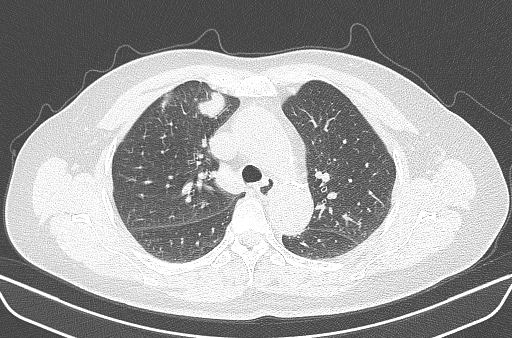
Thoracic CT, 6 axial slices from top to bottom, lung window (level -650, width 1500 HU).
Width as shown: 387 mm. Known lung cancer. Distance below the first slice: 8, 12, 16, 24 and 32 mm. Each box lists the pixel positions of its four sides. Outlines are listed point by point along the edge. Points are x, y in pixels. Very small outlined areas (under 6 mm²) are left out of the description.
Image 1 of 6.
There is a lesion within the right lung, toward the front, measuring about 2.2 x 2.0 cm on this slice. This slice lies near the upper end of the tumor. It lies within left=198, top=93, right=224, bottom=118.
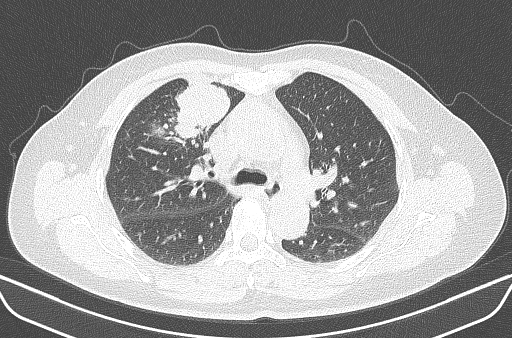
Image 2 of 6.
The solid mass measures about 54 x 41 mm here. It lies within left=174, top=79, right=229, bottom=143.
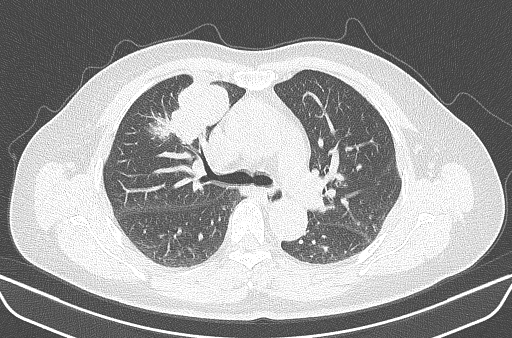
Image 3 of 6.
This slice shows a solid mass within the mid right lung, anteriorly, about 5.4 x 3.9 cm. It lies within left=169, top=79, right=229, bottom=143.
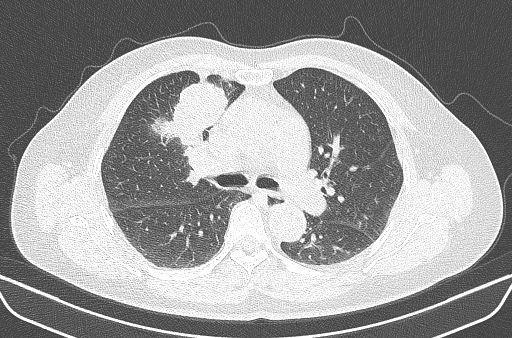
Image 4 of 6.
The solid mass measures about 51 x 36 mm here. Position: left=173, top=80, right=227, bottom=139.
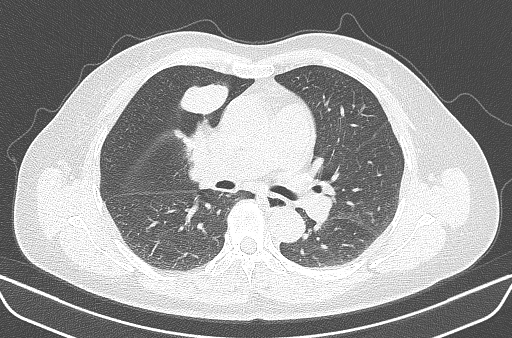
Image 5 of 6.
The outlined tumor is cut in three separate parts on this slice. The tumor lies within the mid right lung, toward the front. Part 1 measures about 38 x 24 mm. Part 2 measures about 12 by 11 mm. Part 3 measures about 18 x 7 mm. Part 1. Its bounding box is left=180, top=84, right=227, bottom=114. Part 2. Outline: (204, 118) (207, 120) (207, 123) (210, 126) (206, 127) (205, 133) (203, 133) (200, 129) (196, 130) (198, 127) (197, 124) (199, 123) (201, 124). Part 3. Outline: (174, 130) (181, 131) (180, 132) (185, 135) (188, 139) (196, 132) (193, 139) (184, 139) (183, 137) (180, 138) (177, 136) (174, 133) (175, 131).
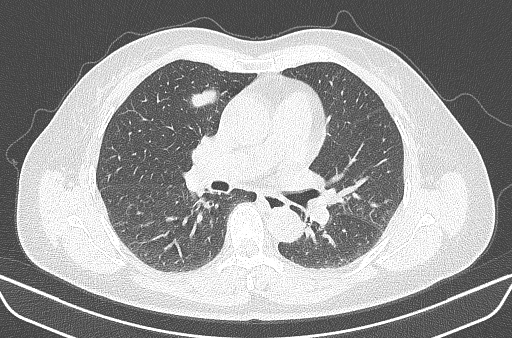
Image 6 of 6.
A lesion is seen in the mid right lung, anteriorly; it measures about 2.0 x 1.3 cm here. This slice lies near the lower end of the tumor. Location on the image: left=191, top=90, right=216, bottom=107.
Conclusion: Solid mass measuring 54 by 39 mm on its widest slice and 40 mm from top to bottom, volume about 30 mL. This is the known lung cancer.